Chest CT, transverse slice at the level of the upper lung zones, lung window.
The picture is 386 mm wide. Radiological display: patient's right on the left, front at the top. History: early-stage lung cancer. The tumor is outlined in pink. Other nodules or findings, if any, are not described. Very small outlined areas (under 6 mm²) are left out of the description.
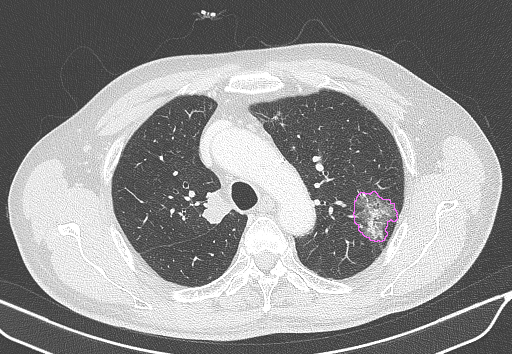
- Findings: A mass is seen in the upper left lung, surrounded by aerated lung; it measures about 3.9 x 3.2 cm here.
- Impression: This is the known early-stage lung cancer.